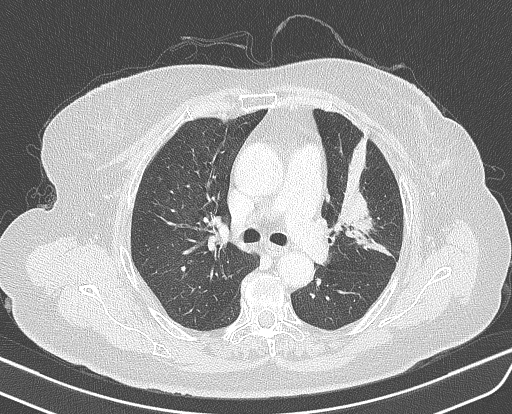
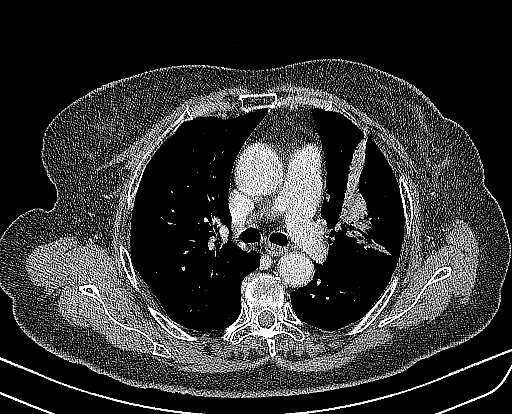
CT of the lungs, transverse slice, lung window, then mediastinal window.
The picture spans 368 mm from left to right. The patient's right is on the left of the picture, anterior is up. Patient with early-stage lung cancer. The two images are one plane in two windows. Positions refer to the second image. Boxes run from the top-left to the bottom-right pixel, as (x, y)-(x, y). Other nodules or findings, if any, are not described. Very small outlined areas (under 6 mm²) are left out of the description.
{"findings": "This slice shows a solid mass within the left lung, about 4.1 x 2.5 cm.", "appearance": "It has a median density of about 45 HU.", "position": "Its bounding box is (338, 187)-(374, 241).", "impression": "This is the known early-stage lung cancer."}